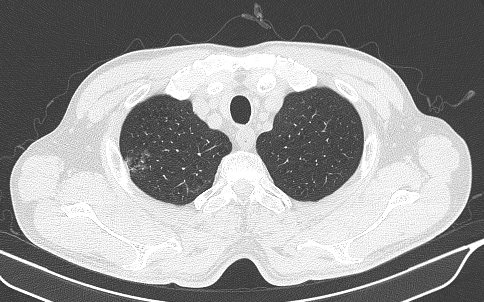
Thoracic CT, series of 4 axial images, cranial to caudal, lung window settings.
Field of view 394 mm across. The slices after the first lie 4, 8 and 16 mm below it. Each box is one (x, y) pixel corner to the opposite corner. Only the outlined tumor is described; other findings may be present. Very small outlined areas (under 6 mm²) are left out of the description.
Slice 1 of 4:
This slice shows a lesion in the upper right lung, about 2.2 x 2.2 cm. Position: (126, 150) to (150, 173).
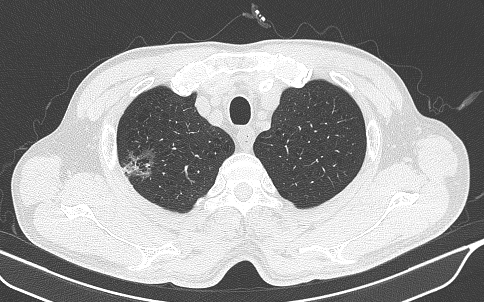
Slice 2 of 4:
Lesion within the upper right lung, with aerated lung around it, about 2.8 x 2.5 cm in this plane. Its bounding box is (123, 150) to (155, 179).
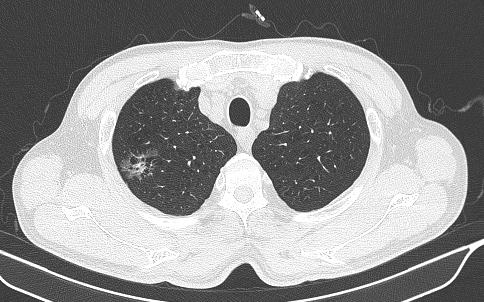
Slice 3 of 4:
The mass measures about 34 by 26 mm here. Its bounding box is (119, 147) to (156, 180).
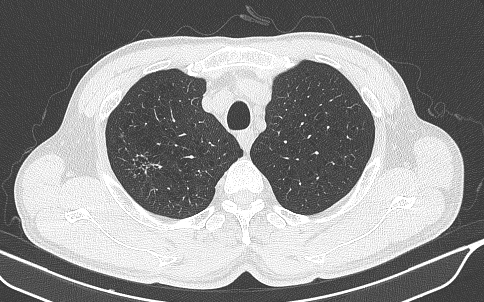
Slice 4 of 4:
It measures about 22 by 18 mm on this slice. Position: (134, 152) to (158, 176).
Conclusion: The mass measures 34 x 26 mm at its widest and spans 28 mm craniocaudally. Suspicious for primary lung cancer.